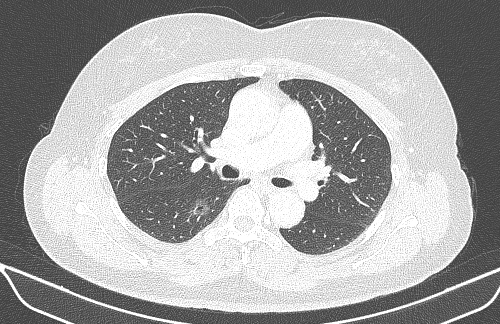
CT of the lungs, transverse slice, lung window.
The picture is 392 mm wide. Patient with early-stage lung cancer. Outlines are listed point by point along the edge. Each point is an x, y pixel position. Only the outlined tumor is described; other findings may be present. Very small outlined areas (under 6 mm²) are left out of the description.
This slice shows a nodule in the mid right lung, toward the back, about 20 by 15 mm. Outline: (198, 198) (202, 198) (206, 200) (207, 203) (211, 206) (211, 208) (208, 212) (201, 216) (197, 214) (189, 215) (188, 212) (190, 209) (190, 206) (192, 204) (194, 204). This is the known early-stage lung cancer.